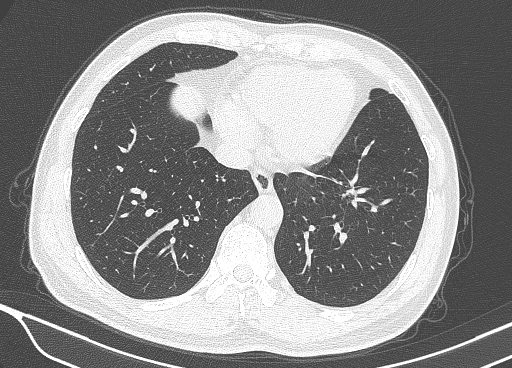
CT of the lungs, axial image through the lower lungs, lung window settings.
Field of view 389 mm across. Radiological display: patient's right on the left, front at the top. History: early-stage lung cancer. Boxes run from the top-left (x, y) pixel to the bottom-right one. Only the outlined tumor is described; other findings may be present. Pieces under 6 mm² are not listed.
{"findings": "This slice shows a solid nodule within the lower left lung, with aerated lung around it, about 21 x 18 mm.", "position": "It lies within (341, 185) to (366, 207).", "impression": "In keeping with the known early-stage lung cancer."}